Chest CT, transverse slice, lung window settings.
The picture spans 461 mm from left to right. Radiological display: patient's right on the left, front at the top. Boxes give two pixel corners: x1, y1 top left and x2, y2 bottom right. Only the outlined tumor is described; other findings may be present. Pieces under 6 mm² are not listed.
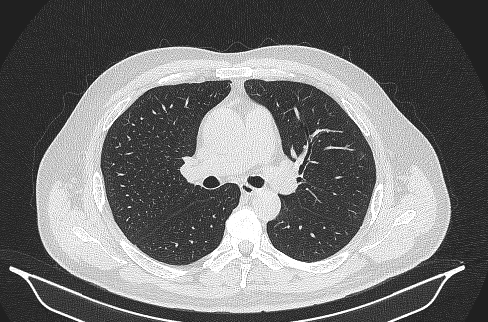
{"findings": "Nodule in the mid left lung, surrounded by aerated lung, about 11 x 9 mm in this plane.", "position": "It lies within x1=356 y1=152 x2=366 y2=160.", "impression": "Suspicious for primary lung cancer."}